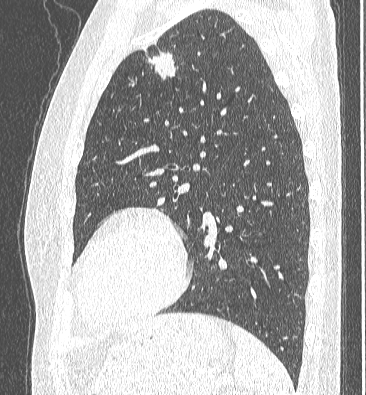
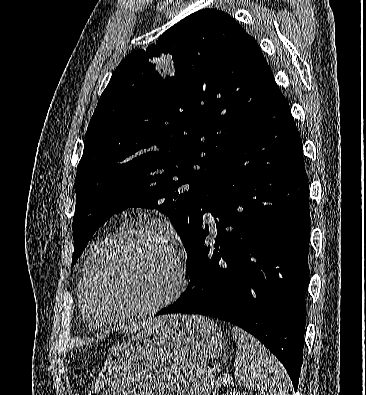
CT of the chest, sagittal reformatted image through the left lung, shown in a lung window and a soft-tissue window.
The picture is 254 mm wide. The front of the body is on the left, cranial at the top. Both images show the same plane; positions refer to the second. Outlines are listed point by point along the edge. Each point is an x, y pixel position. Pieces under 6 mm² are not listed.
This plane shows a solid nodule in the upper left lung, surrounded by aerated lung, about 23 x 19 mm. It has a median density of about 20 HU. Its outline runs through (167, 52) (171, 53) (172, 57) (176, 62) (176, 74) (168, 75) (166, 78) (163, 78) (159, 77) (155, 70) (155, 66) (150, 64) (149, 58) (150, 56) (154, 56) (156, 53). Suspicious for primary lung cancer.